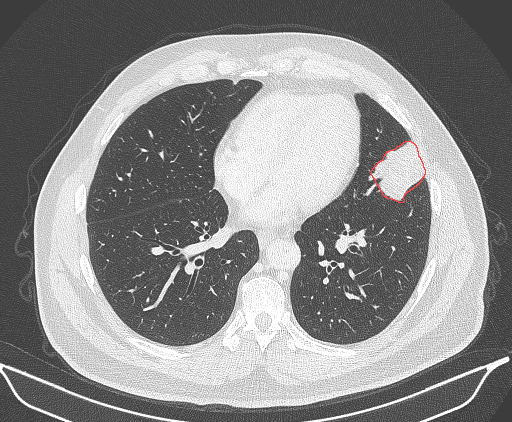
Thoracic CT, axial image, lung window (level -600, width 1600 HU).
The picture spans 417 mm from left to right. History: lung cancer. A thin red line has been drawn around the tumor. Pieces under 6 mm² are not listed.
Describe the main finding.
A solid mass is seen within the left lung; it measures about 50 x 43 mm here. In keeping with the known lung cancer.